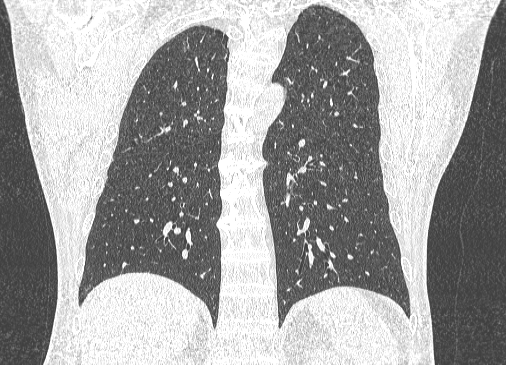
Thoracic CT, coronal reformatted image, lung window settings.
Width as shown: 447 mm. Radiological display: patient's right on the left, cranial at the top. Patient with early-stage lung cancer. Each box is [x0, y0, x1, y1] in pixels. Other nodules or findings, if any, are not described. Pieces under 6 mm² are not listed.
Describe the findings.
Nodule in the upper right lung, surrounded by aerated lung, about 13 by 10 mm in this plane. In keeping with the known early-stage lung cancer.
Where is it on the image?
Its bounding box is [183, 39, 192, 52].